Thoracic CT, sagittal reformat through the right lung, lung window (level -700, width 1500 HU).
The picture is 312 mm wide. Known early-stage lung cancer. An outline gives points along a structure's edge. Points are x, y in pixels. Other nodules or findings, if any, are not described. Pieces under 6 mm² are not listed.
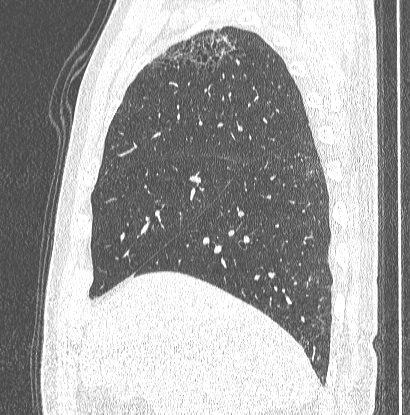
This plane shows a nodule in the upper right lung, surrounded by aerated lung, about 22 x 15 mm. Outline: 213,32 215,33 219,32 222,36 224,36 225,34 229,36 231,50 230,54 228,54 225,58 223,58 220,54 217,56 216,50 224,49 226,42 218,41 216,45 213,45 210,40 211,34. This is the known early-stage lung cancer.